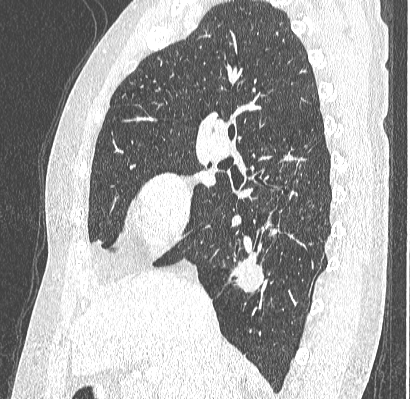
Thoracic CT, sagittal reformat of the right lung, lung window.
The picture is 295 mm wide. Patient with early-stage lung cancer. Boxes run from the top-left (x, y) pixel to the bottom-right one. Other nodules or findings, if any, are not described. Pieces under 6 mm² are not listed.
Solid mass in the lower right lung, surrounded by aerated lung, about 3.0 x 2.6 cm in this plane. Its bounding box is (233, 252) to (269, 293). This is the known early-stage lung cancer.